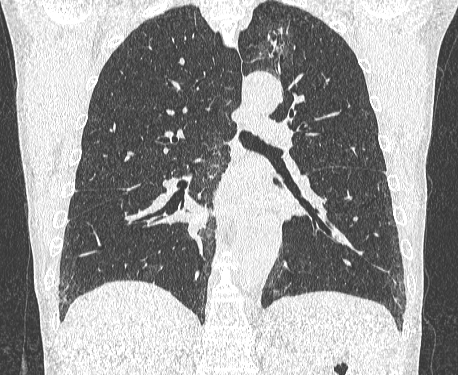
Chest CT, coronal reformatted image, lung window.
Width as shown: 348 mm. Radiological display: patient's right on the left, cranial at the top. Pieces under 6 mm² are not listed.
Description: A mass is seen in the upper left lung; it measures about 46 x 40 mm here.
IMPRESSION: Primary lung cancer should be considered.